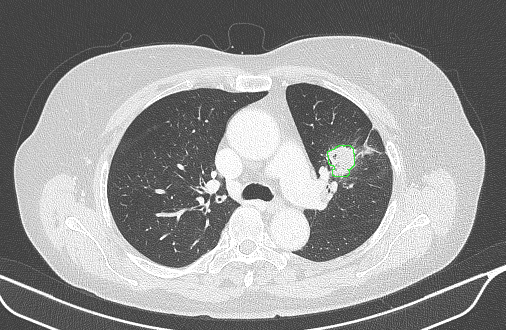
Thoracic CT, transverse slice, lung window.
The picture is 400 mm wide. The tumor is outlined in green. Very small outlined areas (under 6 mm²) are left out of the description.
Description: This slice shows a lesion within the left lung, with aerated lung around it, about 26 x 23 mm.
Conclusion: Suspicious for primary lung cancer.